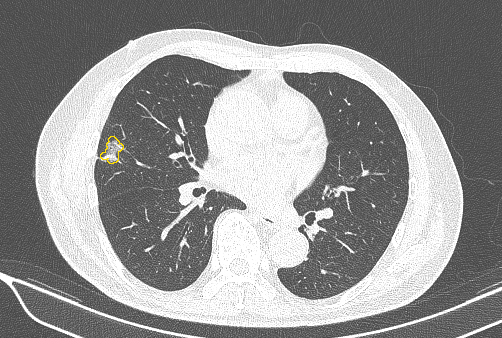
CT of the chest, axial slice through the mid lungs, lung window settings.
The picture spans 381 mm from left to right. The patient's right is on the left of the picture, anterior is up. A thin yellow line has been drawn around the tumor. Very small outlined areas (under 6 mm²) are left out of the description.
Nodule in the mid right lung, surrounded by aerated lung, about 20 x 16 mm in this plane. Concerning for primary lung cancer.